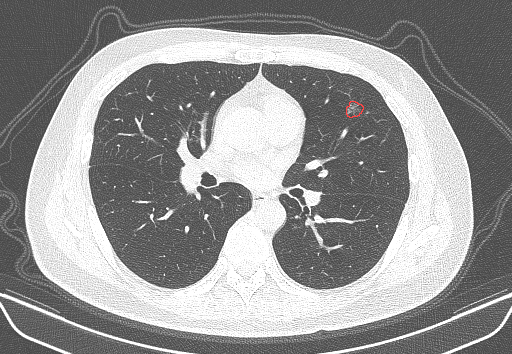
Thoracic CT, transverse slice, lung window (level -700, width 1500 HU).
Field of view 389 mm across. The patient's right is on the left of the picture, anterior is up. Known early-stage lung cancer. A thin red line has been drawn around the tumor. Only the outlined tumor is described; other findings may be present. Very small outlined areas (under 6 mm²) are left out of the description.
FINDINGS: There is a nodule in the mid left lung, surrounded by aerated lung, toward the front, measuring about 1.3 x 1.1 cm on this slice.
IMPRESSION: This is the known early-stage lung cancer.